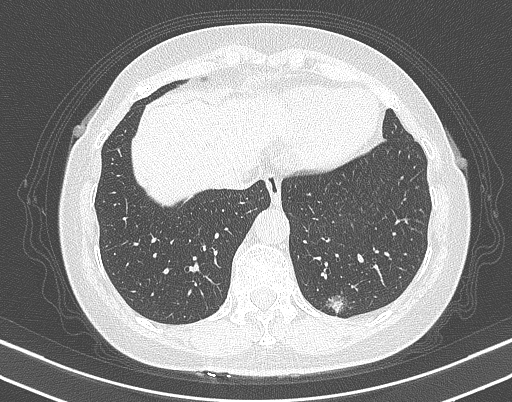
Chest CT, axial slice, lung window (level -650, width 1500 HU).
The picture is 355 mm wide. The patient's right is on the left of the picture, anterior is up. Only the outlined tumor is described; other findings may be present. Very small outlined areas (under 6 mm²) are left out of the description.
This slice shows a nodule within the lower left lung, with aerated lung around it, toward the back, about 1.6 x 1.2 cm. Suspicious for primary lung cancer.